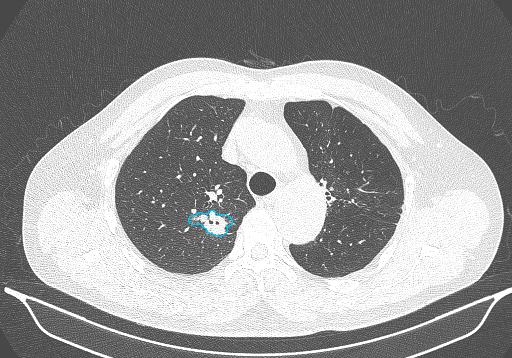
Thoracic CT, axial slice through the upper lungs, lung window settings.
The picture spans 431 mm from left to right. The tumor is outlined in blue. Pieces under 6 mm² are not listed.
{"findings": "A mass is seen within the upper right lung; it measures about 3.6 x 2.1 cm here.", "impression": "Suspicious for primary lung cancer."}